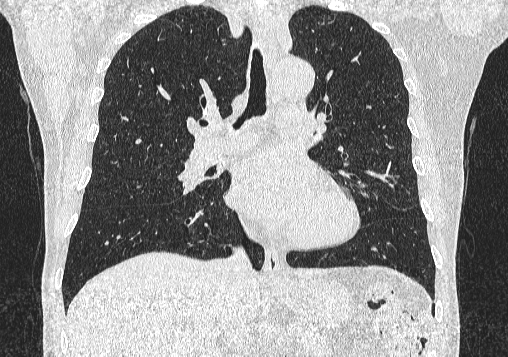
Chest CT, coronal reformatted image, lung window (level -500, width 1400 HU).
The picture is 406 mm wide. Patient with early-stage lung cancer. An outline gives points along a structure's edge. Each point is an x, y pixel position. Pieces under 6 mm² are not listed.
Findings: This plane shows a nodule within the mid left lung, with aerated lung around it, about 14 x 12 mm. Outline: 384,174 394,175 395,183 393,188 391,189 388,188 387,184 382,182.
Impression: In keeping with the known early-stage lung cancer.